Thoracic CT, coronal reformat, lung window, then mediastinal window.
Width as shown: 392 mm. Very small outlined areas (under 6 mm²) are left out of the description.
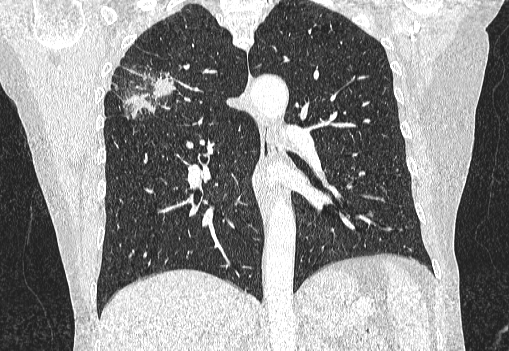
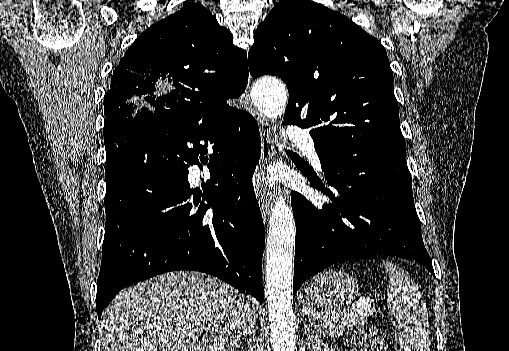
{"findings": "This plane shows a mass in the right lung, surrounded by aerated lung, about 38 by 22 mm.", "impression": "Concerning for primary lung cancer."}